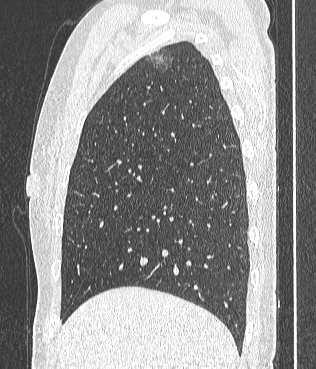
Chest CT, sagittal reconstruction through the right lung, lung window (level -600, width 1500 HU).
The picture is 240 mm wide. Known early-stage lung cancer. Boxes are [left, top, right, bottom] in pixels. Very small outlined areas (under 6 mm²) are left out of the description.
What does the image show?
There is a nodule within the upper right lung, measuring about 2.3 x 1.8 cm on this plane. In keeping with the known early-stage lung cancer.
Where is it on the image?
It lies within [146, 50, 173, 70].